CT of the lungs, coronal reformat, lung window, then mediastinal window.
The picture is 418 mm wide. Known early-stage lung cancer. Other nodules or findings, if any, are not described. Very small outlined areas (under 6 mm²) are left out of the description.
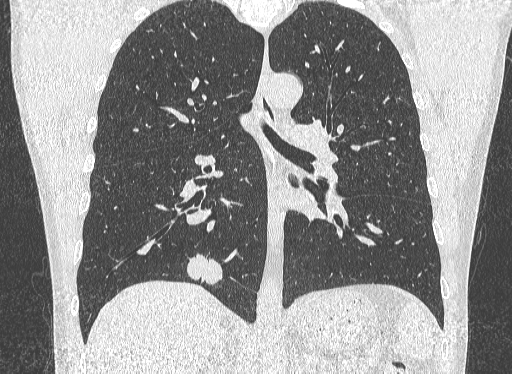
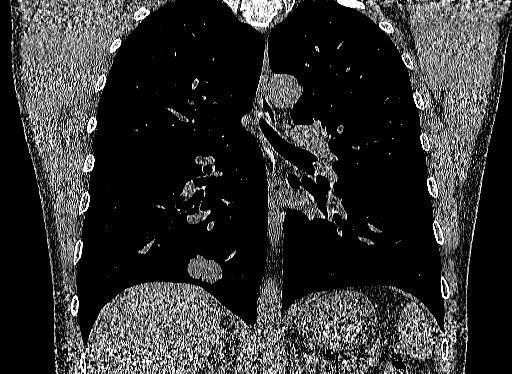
A solid mass is seen within the lower right lung; it measures about 32 x 26 mm here. It has a median attenuation of about 15 HU. This is the known early-stage lung cancer.